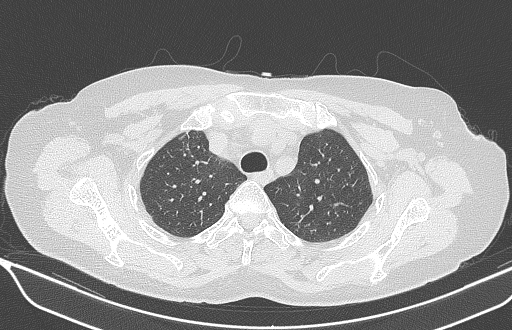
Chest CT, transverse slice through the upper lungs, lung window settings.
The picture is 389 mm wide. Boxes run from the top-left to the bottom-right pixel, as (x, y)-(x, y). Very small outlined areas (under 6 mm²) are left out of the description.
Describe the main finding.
This slice shows a nodule in the upper right lung, surrounded by aerated lung, toward the front, about 5 by 5 mm. This slice lies near the upper end of the tumor.
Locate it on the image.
Position: (183, 145)-(188, 151).